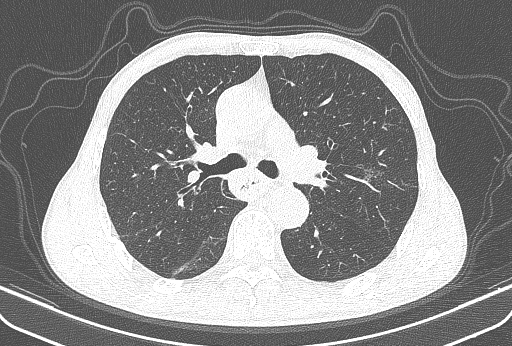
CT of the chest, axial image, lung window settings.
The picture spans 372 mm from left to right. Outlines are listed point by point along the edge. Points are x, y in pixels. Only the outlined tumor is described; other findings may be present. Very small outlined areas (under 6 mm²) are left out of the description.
Description: This slice shows a nodule within the mid left lung, with aerated lung around it, about 24 x 20 mm. Its outline runs through 370,168 386,168 388,170 385,175 387,177 386,184 392,184 392,187 390,189 384,187 379,189 369,188 368,184 376,186 383,183 383,180 378,181 375,175 371,181 365,181 363,179 366,174 365,170 367,172.
Conclusion: Concerning for primary lung cancer.